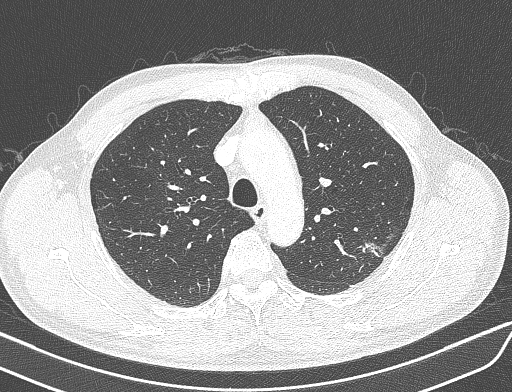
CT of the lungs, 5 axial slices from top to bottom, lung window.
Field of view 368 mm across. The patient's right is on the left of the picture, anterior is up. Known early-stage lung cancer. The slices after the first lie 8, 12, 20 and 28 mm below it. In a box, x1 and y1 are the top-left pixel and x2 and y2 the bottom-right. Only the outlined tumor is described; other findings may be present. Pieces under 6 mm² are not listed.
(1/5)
Nodule within the upper left lung, with aerated lung around it, posteriorly, about 13 x 11 mm in this plane. Its bounding box is x1=362 y1=241 x2=378 y2=252.
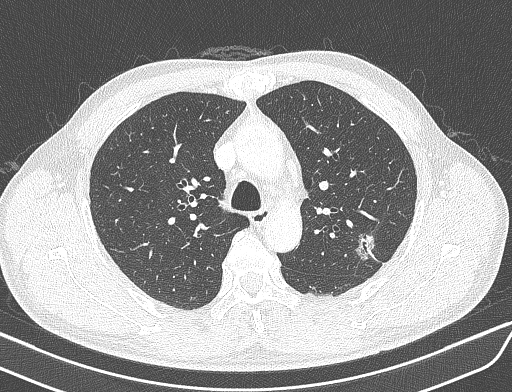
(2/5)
Nodule in the left lung, surrounded by aerated lung, posteriorly, about 20 x 13 mm in this plane. It lies within x1=356 y1=233 x2=374 y2=260.
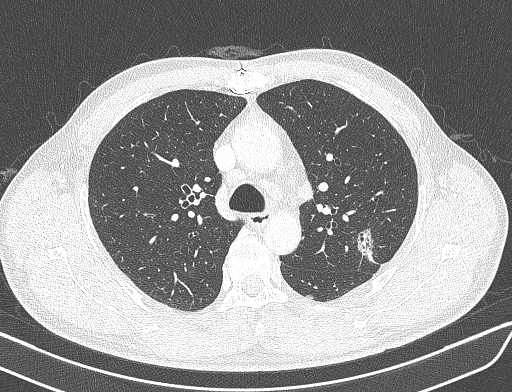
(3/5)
It measures about 20 x 13 mm on this slice. Location on the image: x1=356 y1=230 x2=372 y2=256.
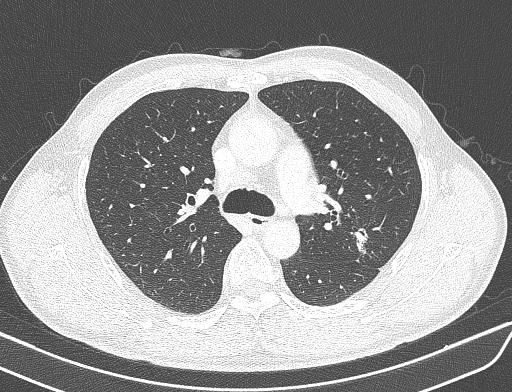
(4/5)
At this level it is about 20 by 13 mm. It lies within x1=351 y1=228 x2=368 y2=254.
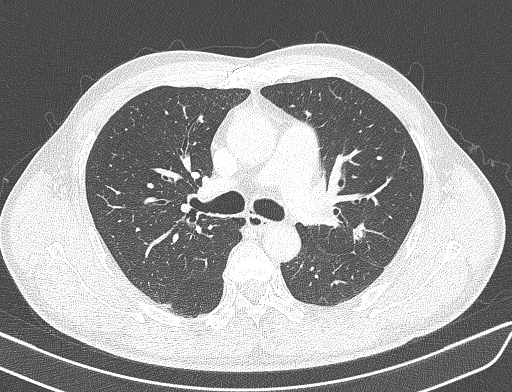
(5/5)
This slice shows a nodule within the mid left lung, with aerated lung around it, about 1.4 x 1.0 cm. Its bounding box is x1=353 y1=223 x2=365 y2=240.
IMPRESSION: Nodule measuring 20 x 13 mm on its widest slice and 38 mm from top to bottom, volume about 4.6 mL. This is the known early-stage lung cancer.